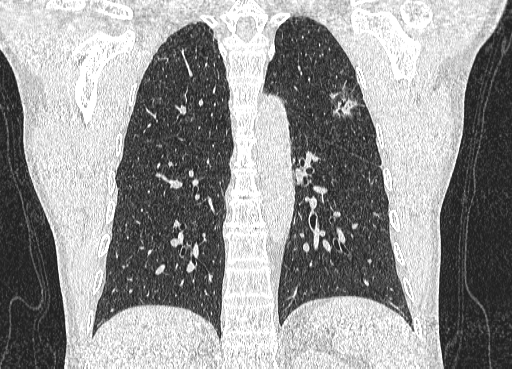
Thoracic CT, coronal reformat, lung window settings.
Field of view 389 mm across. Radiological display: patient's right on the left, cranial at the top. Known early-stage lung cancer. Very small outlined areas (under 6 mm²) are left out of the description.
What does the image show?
Nodule in the left lung, surrounded by aerated lung, about 25 x 22 mm in this plane. This is the known early-stage lung cancer.